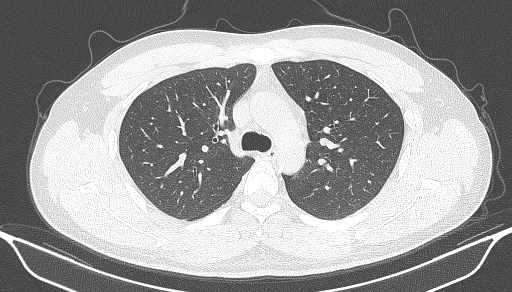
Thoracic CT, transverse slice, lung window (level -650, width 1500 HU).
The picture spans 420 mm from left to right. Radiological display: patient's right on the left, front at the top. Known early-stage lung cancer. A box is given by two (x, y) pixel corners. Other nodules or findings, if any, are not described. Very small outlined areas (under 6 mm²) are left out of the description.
{"findings": "There is a nodule within the right lung, with aerated lung around it, measuring about 9 by 8 mm on this slice.", "position": "It lies within (199, 153)-(209, 162).", "impression": "This is the known early-stage lung cancer."}